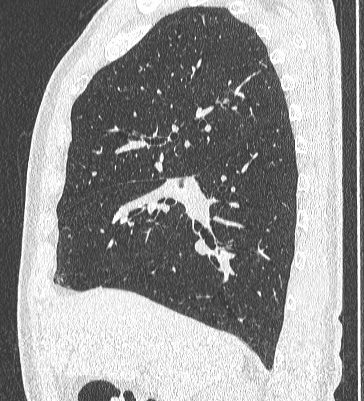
Chest CT, sagittal reformat through the right lung, lung window settings.
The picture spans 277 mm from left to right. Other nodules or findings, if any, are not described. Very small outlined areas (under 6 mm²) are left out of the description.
- Findings: This plane shows a nodule in the upper right lung, surrounded by aerated lung, toward the back, about 19 by 13 mm.
- Impression: Suspicious for primary lung cancer.